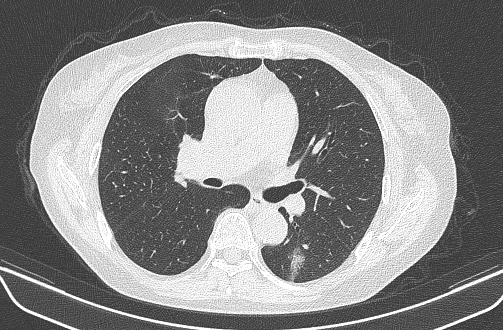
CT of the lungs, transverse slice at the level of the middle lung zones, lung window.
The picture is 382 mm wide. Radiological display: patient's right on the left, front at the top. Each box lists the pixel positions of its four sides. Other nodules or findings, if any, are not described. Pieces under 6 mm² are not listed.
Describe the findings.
Nodule within the mid left lung, with aerated lung around it, posteriorly, about 17 by 16 mm in this plane. Suspicious for primary lung cancer.
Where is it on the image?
Position: left=287, top=248, right=305, bottom=269.